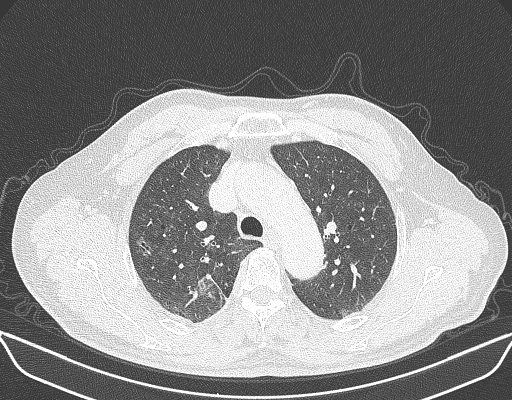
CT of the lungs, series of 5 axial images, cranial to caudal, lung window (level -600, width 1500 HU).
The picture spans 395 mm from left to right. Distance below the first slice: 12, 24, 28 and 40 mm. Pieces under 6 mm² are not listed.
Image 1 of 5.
This slice shows a lesion within the upper right lung, with aerated lung around it, toward the back, about 15 x 7 mm. The tumor is larger on the slices below.
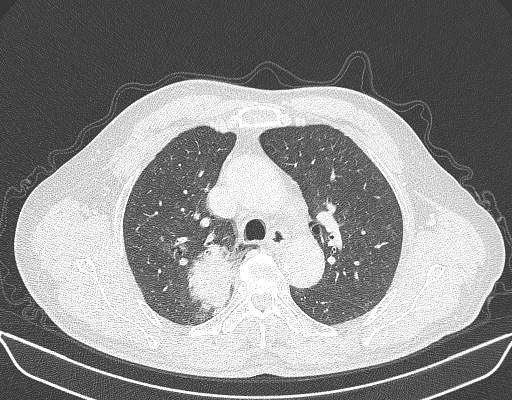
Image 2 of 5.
This slice shows a solid mass within the upper right lung, posteriorly, about 5.1 x 4.1 cm.
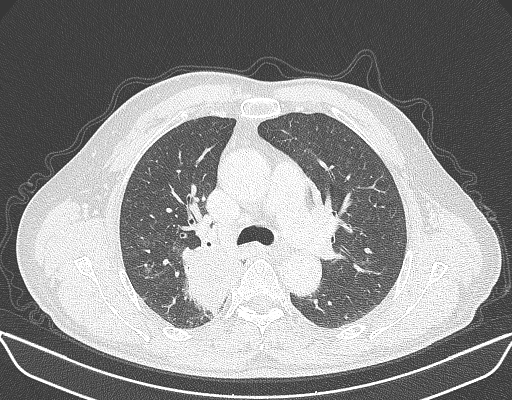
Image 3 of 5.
A solid mass is seen within the right lung, toward the back; it measures about 5.3 x 4.4 cm here.
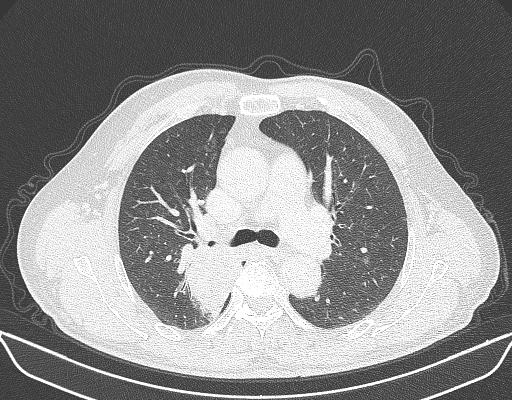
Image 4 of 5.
At this level it is about 54 x 46 mm.
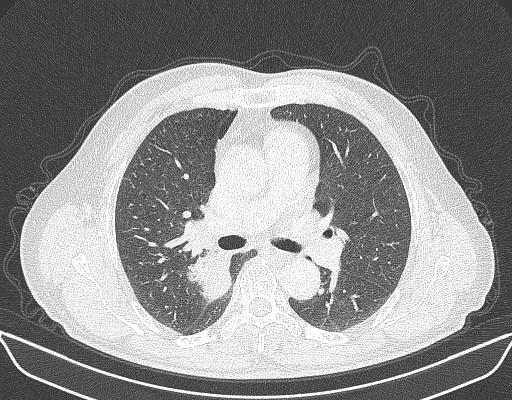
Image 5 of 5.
A solid mass is seen in the mid right lung, posteriorly; it measures about 44 x 41 mm here.
Conclusion: Solid mass measuring 5.4 x 4.6 cm on its widest slice and 49 mm from top to bottom, volume about 57 mL. Concerning for primary lung cancer.